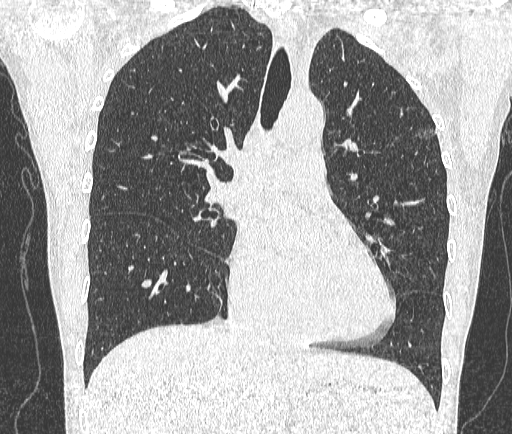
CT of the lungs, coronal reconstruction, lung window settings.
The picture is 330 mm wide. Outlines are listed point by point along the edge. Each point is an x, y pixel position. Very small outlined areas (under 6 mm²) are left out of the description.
FINDINGS: This plane shows a nodule in the left lung, about 11 by 8 mm. Only the margin of the tumor lies in this plane. Its edge follows 421,127 430,127 431,129 433,129 433,137 423,136 422,132 421,134.